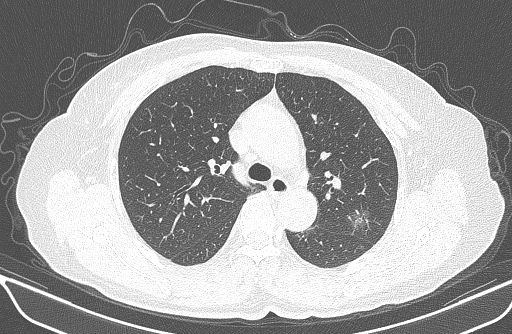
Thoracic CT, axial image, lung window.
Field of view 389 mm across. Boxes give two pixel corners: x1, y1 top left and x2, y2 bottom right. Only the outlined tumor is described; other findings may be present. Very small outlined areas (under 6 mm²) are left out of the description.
There is a nodule in the left lung, surrounded by aerated lung, posteriorly, measuring about 2.1 x 1.8 cm on this slice. It lies within x1=349 y1=209 x2=374 y2=231. Suspicious for primary lung cancer.